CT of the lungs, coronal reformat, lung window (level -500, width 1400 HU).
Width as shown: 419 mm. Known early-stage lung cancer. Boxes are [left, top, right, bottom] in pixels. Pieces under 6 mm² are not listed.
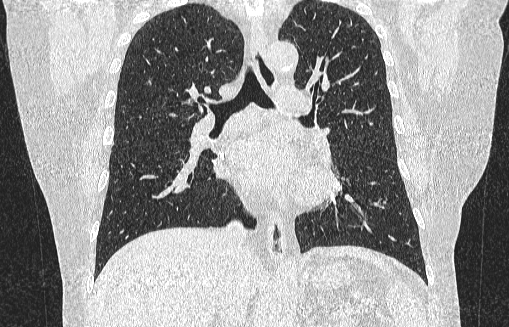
Description: This plane shows a nodule in the upper right lung, surrounded by aerated lung, about 7 x 6 mm. This plane passes near the tumor's edge. Location on the image: [147, 78, 152, 84].